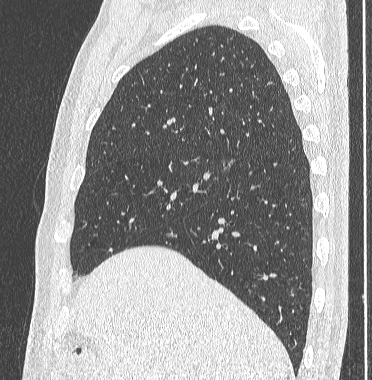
Chest CT, sagittal reformat of the right lung, lung window.
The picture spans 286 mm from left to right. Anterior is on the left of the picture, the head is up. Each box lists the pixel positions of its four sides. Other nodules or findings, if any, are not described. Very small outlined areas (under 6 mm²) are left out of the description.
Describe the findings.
A nodule is seen in the mid right lung, surrounded by aerated lung; it measures about 1.5 x 1.1 cm here. Primary lung cancer should be considered.
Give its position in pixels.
Position: left=219, top=159, right=234, bottom=175.